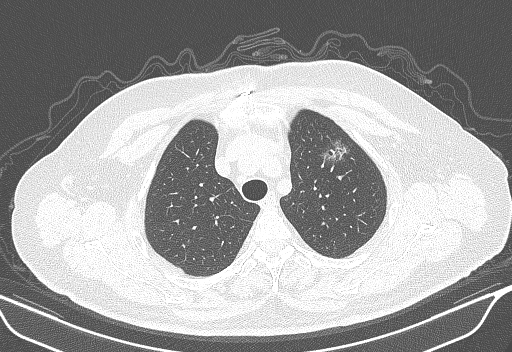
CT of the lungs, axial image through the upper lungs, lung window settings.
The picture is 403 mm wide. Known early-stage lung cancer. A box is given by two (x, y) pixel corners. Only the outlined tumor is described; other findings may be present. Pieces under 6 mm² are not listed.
Description: This slice shows a nodule within the upper left lung, with aerated lung around it, toward the front, about 24 by 18 mm. Location on the image: (320, 141)-(348, 163).
Summary: This is the known early-stage lung cancer.